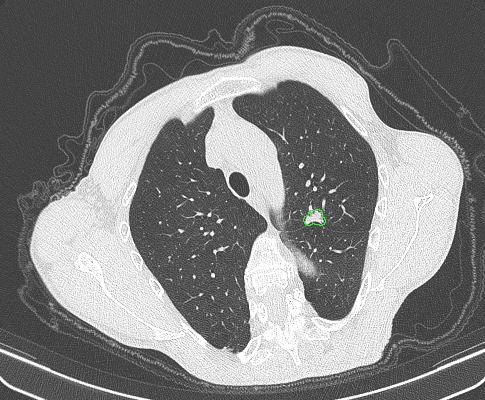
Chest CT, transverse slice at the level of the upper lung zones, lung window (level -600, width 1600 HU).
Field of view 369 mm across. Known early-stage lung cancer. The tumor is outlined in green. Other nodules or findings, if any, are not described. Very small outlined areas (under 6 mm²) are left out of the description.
FINDINGS: There is a nodule within the upper left lung, with aerated lung around it, measuring about 16 x 12 mm on this slice.
Summary: In keeping with the known early-stage lung cancer.